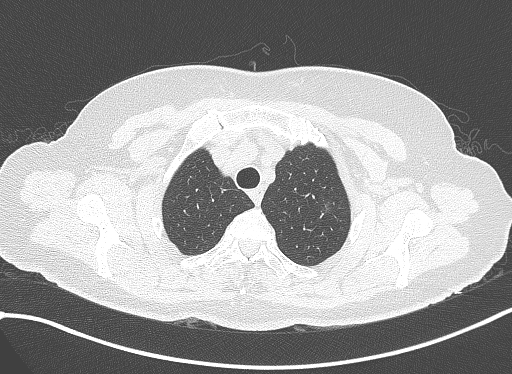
Chest CT, series of 4 axial images, cranial to caudal, lung window (level -650, width 1500 HU).
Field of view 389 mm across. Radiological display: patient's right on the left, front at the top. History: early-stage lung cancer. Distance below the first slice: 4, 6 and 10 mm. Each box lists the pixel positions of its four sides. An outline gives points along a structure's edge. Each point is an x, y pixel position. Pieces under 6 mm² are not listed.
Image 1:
This slice shows a nodule in the upper left lung, surrounded by aerated lung, about 11 x 9 mm. Position: left=317, top=202, right=329, bottom=213.
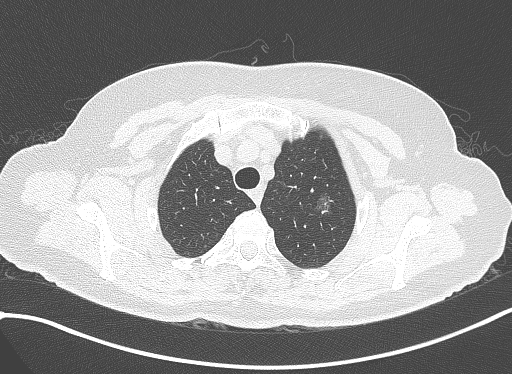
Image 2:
The ground-glass nodule measures about 16 by 12 mm here. It lies within left=316, top=194, right=330, bottom=213.
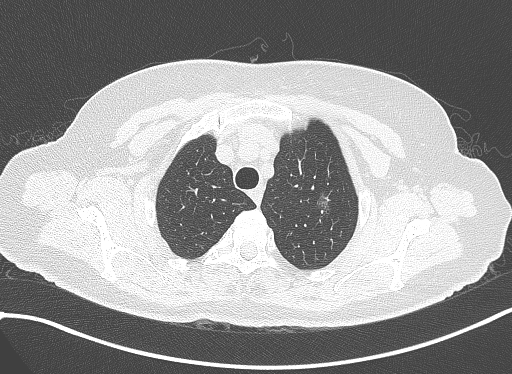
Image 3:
The pure ground-glass nodule measures about 16 by 11 mm here. It lies within left=317, top=194, right=330, bottom=214.
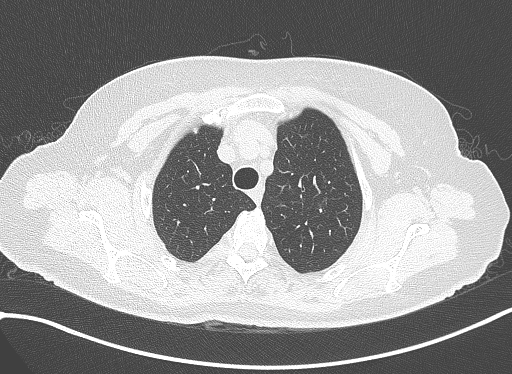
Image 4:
It measures about 1.5 x 1.0 cm on this slice. Outline: (320, 197) (323, 199) (325, 198) (327, 200) (325, 203) (321, 205) (324, 206) (329, 211) (327, 214) (317, 207) (319, 204) (318, 199).
Impression: The pure ground-glass nodule measures 16 by 12 mm at its widest and spans 13 mm craniocaudally. This is the known early-stage lung cancer.